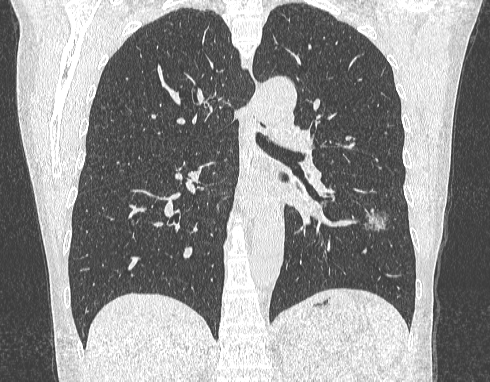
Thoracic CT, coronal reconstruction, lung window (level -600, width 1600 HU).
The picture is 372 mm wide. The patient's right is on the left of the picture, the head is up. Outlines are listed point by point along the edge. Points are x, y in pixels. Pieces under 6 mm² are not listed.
FINDINGS: A nodule is seen within the lower left lung, with aerated lung around it; it measures about 22 by 20 mm here. Its edge follows 377,209 381,209 382,211 384,209 388,213 388,225 385,225 384,228 381,229 381,231 372,231 371,229 370,231 367,231 364,227 364,222 366,219 366,211 376,211.
IMPRESSION: Suspicious for primary lung cancer.